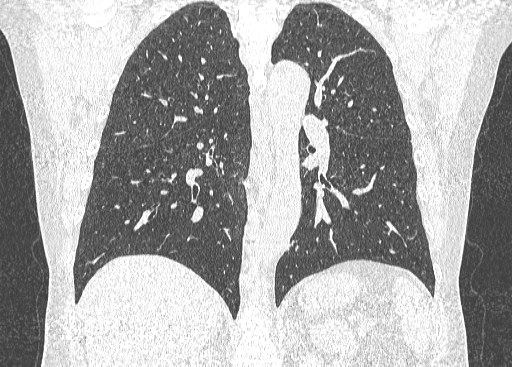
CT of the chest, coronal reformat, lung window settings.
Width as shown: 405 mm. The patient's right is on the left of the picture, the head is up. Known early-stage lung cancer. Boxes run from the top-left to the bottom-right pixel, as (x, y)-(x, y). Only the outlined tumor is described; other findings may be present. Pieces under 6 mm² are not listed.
Nodule in the lower left lung, about 7 by 4 mm in this plane. This plane passes near the tumor's edge. Its bounding box is (292, 239)-(296, 247).